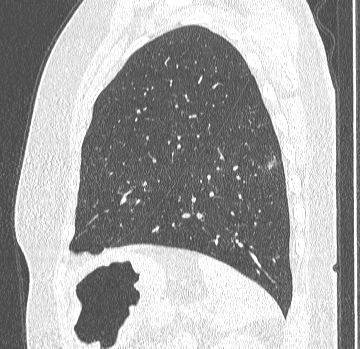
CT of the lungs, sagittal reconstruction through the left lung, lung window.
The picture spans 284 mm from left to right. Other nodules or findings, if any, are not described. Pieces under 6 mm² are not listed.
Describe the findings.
There is a ground-glass nodule in the mid left lung, surrounded by aerated lung, toward the back, measuring about 19 by 16 mm on this plane. Primary lung cancer should be considered.